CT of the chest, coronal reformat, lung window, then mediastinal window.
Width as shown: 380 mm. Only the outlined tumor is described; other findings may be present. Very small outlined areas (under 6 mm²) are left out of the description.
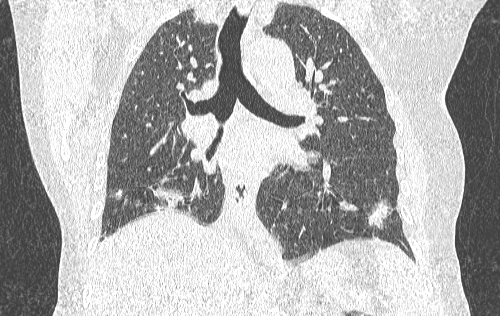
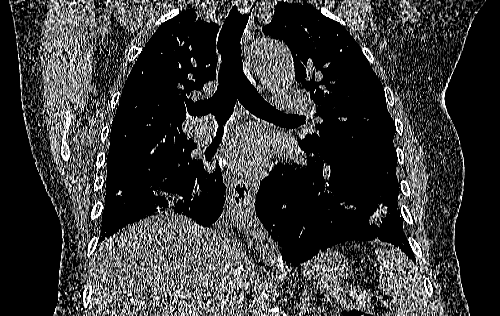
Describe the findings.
Solid nodule within the lower left lung, with aerated lung around it, about 22 by 15 mm in this plane. Concerning for primary lung cancer.